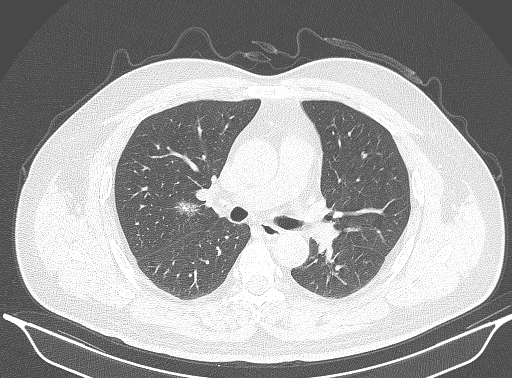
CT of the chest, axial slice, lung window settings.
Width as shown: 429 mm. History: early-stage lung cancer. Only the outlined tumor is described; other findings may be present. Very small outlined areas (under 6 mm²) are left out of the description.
Nodule within the right lung, with aerated lung around it, about 2.3 x 1.5 cm in this plane. In keeping with the known early-stage lung cancer.